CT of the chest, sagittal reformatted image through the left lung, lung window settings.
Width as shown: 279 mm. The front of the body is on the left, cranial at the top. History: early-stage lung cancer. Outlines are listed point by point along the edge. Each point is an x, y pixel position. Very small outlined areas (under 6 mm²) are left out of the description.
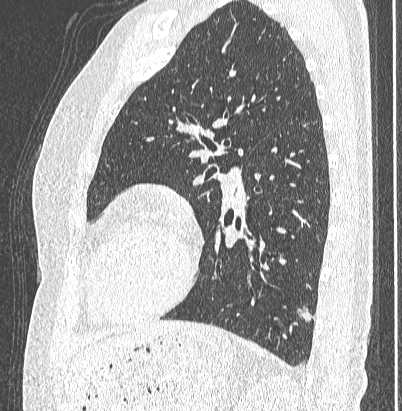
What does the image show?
There is a nodule within the lower left lung, toward the back, measuring about 16 by 8 mm on this plane. In keeping with the known early-stage lung cancer.
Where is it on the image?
Outline: (298, 306) (306, 307) (307, 312) (310, 314) (311, 317) (310, 324) (307, 324) (305, 319) (299, 315) (297, 311).